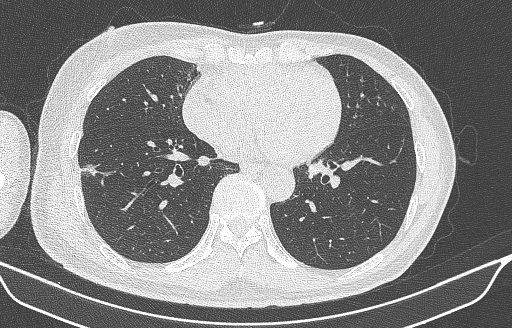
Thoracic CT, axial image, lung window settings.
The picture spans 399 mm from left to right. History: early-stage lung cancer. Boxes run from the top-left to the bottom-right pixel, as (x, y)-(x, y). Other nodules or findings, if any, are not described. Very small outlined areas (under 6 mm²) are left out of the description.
Nodule within the lower right lung, about 17 by 13 mm in this plane. Location on the image: (81, 163)-(100, 177). This is the known early-stage lung cancer.